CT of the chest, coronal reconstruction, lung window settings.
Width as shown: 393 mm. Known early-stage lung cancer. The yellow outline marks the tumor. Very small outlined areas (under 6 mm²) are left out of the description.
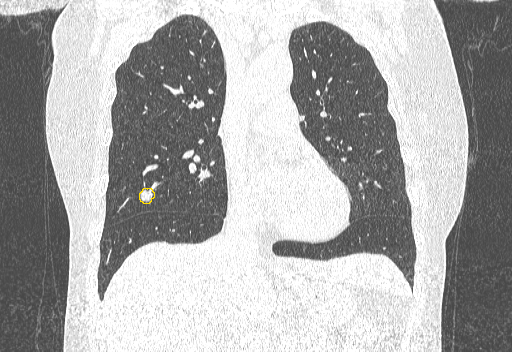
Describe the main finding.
There is a solid nodule within the right lung, with aerated lung around it, measuring about 12 by 10 mm on this plane. This is the known early-stage lung cancer.